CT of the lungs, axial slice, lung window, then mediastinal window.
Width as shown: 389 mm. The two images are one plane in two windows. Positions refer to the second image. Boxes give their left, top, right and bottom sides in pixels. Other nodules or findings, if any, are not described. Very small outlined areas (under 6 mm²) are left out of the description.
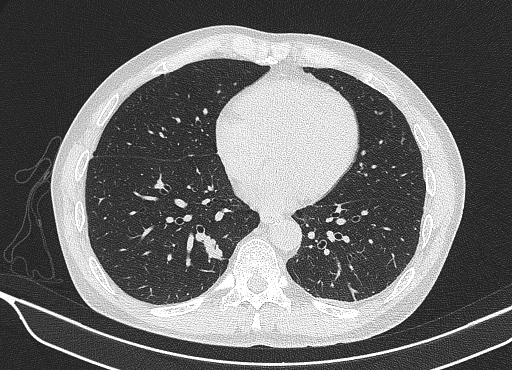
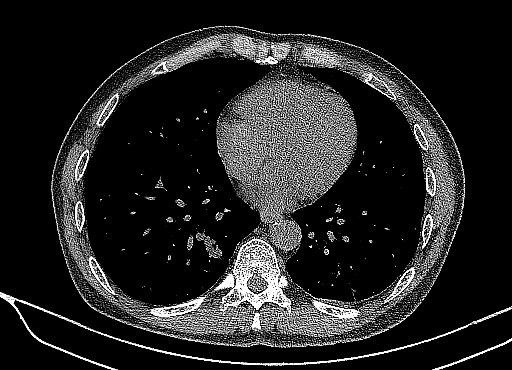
Findings: Solid nodule in the lower right lung, posteriorly, about 18 x 12 mm in this plane. Position: left=203, top=237, right=221, bottom=257.
Summary: Suspicious for primary lung cancer.